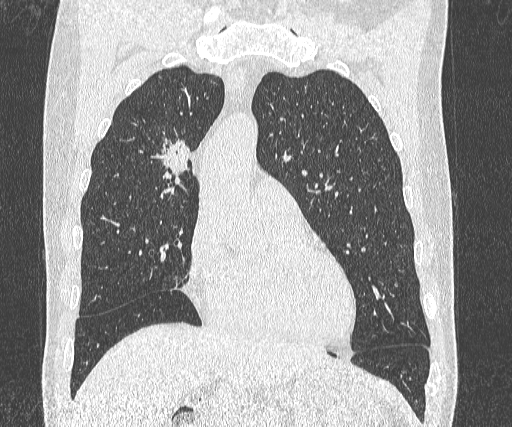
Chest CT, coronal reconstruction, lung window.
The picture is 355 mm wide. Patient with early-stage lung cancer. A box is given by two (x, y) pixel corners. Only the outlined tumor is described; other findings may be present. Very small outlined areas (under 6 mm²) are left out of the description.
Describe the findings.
This plane shows a solid mass within the mid right lung, about 3.0 x 2.7 cm. In keeping with the known early-stage lung cancer.
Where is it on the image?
Its bounding box is (157, 137)-(195, 178).